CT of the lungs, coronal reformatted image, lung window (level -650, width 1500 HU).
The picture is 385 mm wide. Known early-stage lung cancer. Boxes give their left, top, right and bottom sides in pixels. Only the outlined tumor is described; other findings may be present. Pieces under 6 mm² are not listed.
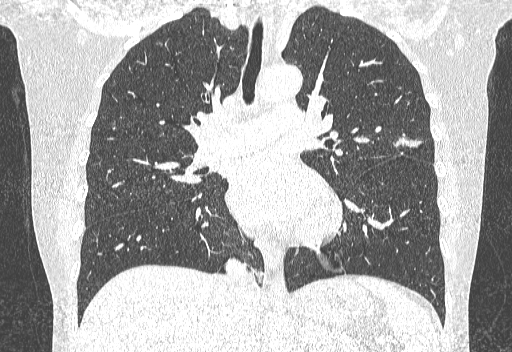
- Findings: There is a solid nodule in the mid left lung, surrounded by aerated lung, measuring about 21 x 15 mm on this plane.
- Position: left=397, top=134, right=420, bottom=151.
- Impression: In keeping with the known early-stage lung cancer.